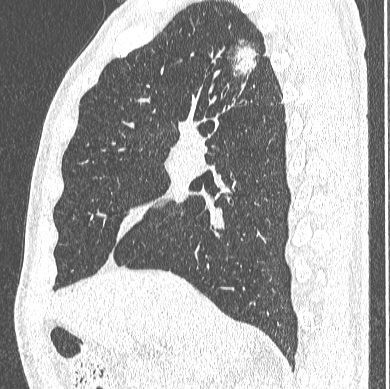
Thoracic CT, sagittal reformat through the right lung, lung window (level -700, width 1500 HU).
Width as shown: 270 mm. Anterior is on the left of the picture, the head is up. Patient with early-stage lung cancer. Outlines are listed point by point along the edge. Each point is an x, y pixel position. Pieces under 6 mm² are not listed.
{"findings": "A lesion is seen within the upper right lung, with aerated lung around it, toward the back; it measures about 30 x 24 mm here.", "position": "236,40 239,40 240,42 242,40 245,40 246,42 254,40 259,45 258,51 260,55 258,58 258,64 254,70 251,70 249,72 248,78 234,77 231,68 232,55 229,54 228,49 233,48 235,46.", "impression": "This is the known early-stage lung cancer."}